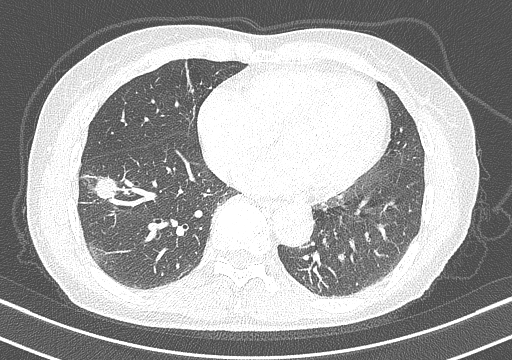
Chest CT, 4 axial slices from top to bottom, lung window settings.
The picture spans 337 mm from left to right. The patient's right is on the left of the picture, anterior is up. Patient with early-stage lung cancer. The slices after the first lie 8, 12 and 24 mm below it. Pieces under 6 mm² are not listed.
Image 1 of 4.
There is a lesion in the lower right lung, surrounded by aerated lung, measuring about 17 by 14 mm on this slice. The tumor is larger on the slices below.
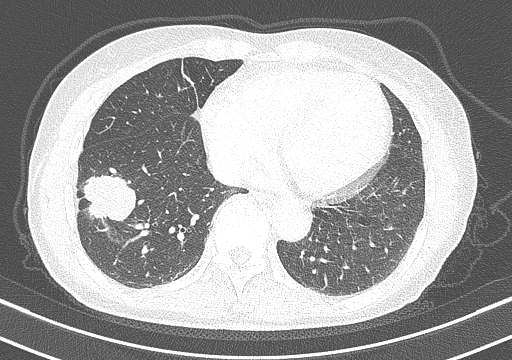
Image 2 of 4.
At this level it is about 37 by 33 mm.
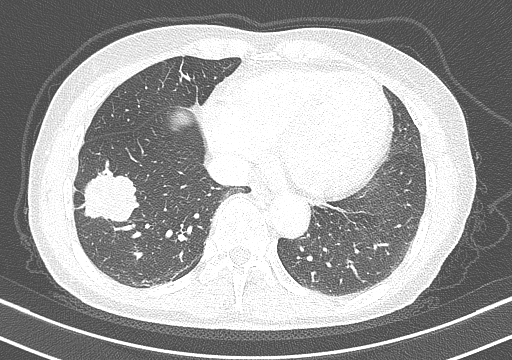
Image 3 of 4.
The solid mass measures about 39 by 36 mm here.
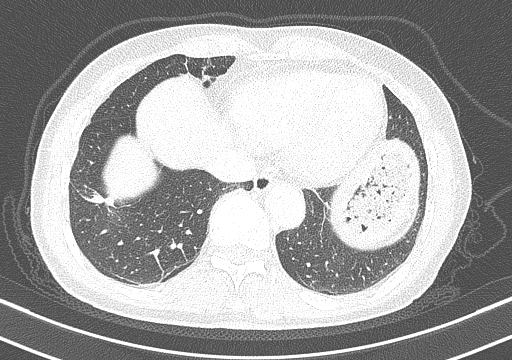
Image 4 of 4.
There is a lesion in the lower right lung, measuring about 24 x 12 mm on this slice. This slice lies near the lower end of the tumor.
Summary: Solid mass measuring 39 x 36 mm on its widest slice and 28 mm from top to bottom, volume about 16 mL. In keeping with the known early-stage lung cancer.